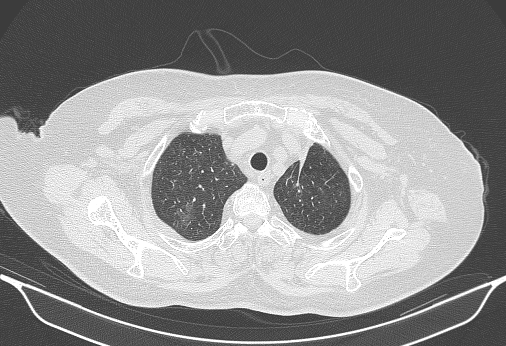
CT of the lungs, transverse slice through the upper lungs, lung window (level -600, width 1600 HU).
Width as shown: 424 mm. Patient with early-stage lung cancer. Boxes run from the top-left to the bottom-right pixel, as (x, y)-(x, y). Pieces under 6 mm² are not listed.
Description: This slice shows a nodule in the upper right lung, surrounded by aerated lung, posteriorly, about 23 by 18 mm. Its bounding box is (177, 200)-(198, 226).
Impression: In keeping with the known early-stage lung cancer.